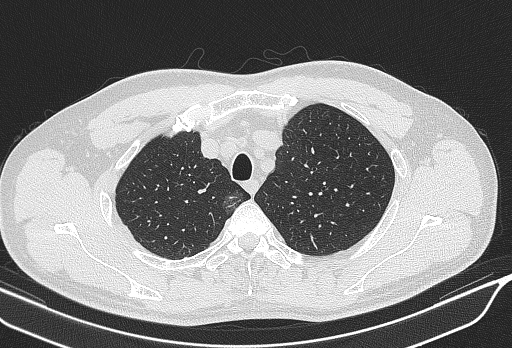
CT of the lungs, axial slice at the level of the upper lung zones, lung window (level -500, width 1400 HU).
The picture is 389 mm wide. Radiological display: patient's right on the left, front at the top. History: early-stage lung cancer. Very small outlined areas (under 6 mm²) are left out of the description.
On this image: This slice shows a nodule within the upper right lung, about 2.1 x 1.5 cm.
Summary: This is the known early-stage lung cancer.